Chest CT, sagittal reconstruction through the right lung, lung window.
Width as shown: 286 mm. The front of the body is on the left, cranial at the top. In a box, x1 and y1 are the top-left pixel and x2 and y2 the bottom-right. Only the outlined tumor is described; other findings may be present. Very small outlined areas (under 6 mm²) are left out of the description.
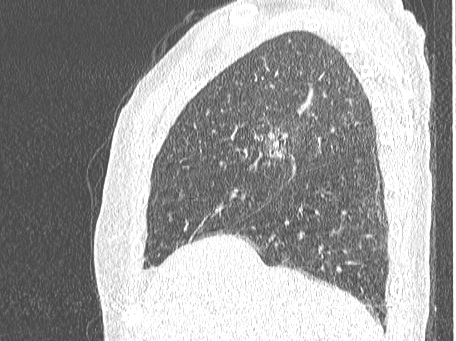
Findings: The outlined tumor is cut in two separate parts on this plane. The tumor lies within the mid right lung, with aerated lung around it. Part 1 measures about 19 by 10 mm. Part 2 measures about 4 x 4 mm. Only the margin of the tumor lies in this plane. Part 1. It lies within x1=259 y1=139 x2=284 y2=155. Part 2. Position: x1=271 y1=153 x2=274 y2=157.